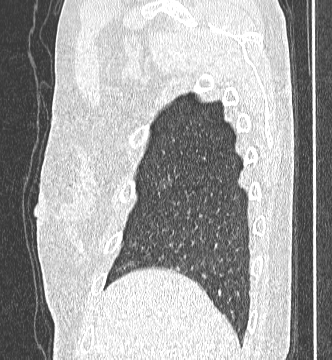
CT of the lungs, sagittal reformat of the right lung, lung window (level -600, width 1500 HU).
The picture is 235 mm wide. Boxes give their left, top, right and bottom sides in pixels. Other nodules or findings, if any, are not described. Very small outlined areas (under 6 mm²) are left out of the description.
Findings: A nodule is seen in the right lung, surrounded by aerated lung; it measures about 11 by 9 mm here. It lies within left=160, top=178, right=172, bottom=187.
Impression: Concerning for primary lung cancer.